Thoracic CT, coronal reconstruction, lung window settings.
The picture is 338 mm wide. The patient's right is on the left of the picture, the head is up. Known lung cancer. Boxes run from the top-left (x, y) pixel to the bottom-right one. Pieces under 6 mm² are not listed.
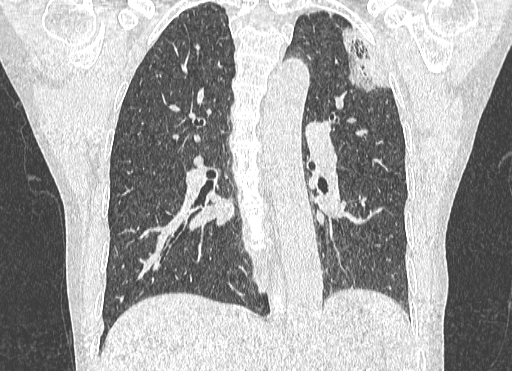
Description: Solid mass within the upper left lung, about 4.9 x 2.7 cm in this plane. Position: (341, 27) to (386, 93).
IMPRESSION: In keeping with the known lung cancer.